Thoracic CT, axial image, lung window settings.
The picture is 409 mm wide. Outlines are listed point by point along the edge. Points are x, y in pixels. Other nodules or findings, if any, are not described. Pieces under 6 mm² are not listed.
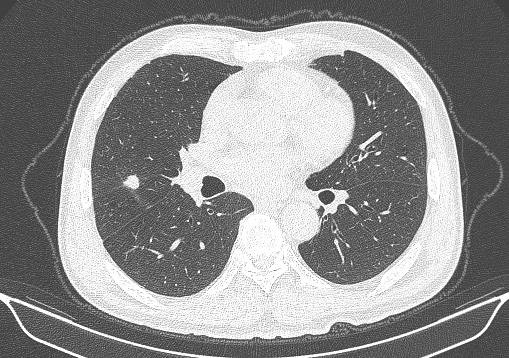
This slice shows a solid nodule within the right lung, with aerated lung around it, about 1.4 x 1.2 cm. Outline: (130, 174) (133, 176) (136, 176) (139, 181) (138, 187) (134, 189) (130, 188) (129, 186) (127, 186) (124, 183) (125, 181) (124, 178). Concerning for primary lung cancer.